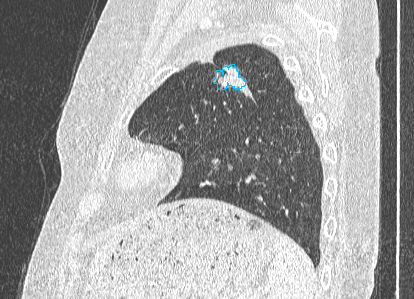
Thoracic CT, sagittal reconstruction through the left lung, lung window (level -600, width 1600 HU).
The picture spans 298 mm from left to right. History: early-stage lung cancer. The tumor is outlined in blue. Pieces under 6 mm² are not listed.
Findings: This plane shows a lesion within the left lung, with aerated lung around it, about 23 by 20 mm. This plane passes near the tumor's edge.